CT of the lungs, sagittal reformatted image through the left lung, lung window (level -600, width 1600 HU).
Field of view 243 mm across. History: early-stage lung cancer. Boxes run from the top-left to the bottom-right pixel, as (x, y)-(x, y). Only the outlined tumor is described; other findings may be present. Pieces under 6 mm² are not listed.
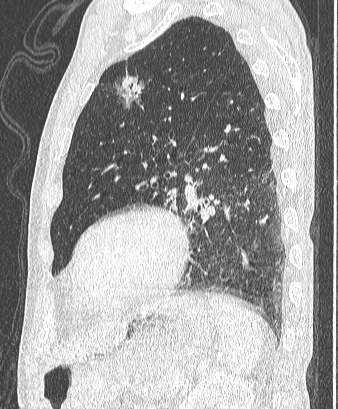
Description: There is a nodule within the upper left lung, with aerated lung around it, anteriorly, measuring about 26 x 22 mm on this plane. Location on the image: (117, 75)-(145, 109).
IMPRESSION: This is the known early-stage lung cancer.